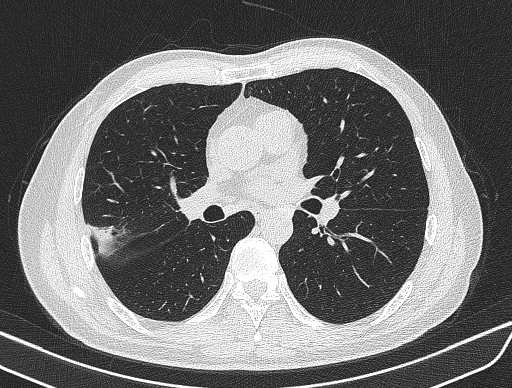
CT of the lungs, axial slice through the mid lungs, lung window (level -500, width 1400 HU).
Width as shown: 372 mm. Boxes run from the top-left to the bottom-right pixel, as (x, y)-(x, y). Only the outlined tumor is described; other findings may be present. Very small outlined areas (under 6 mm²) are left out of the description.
There is a nodule within the mid right lung, measuring about 2.4 x 1.8 cm on this slice. Its bounding box is (87, 225)-(116, 245). Suspicious for primary lung cancer.